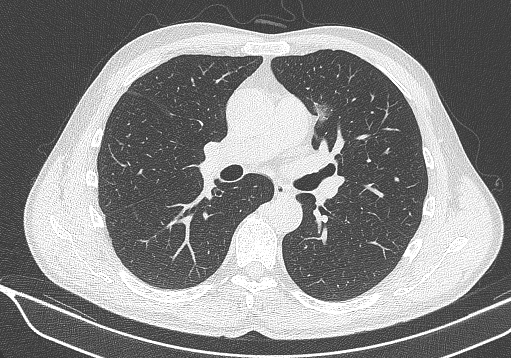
Chest CT, transverse slice at the level of the middle lung zones, lung window settings.
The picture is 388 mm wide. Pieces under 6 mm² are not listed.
On this image: This slice shows a nodule within the mid left lung, with aerated lung around it, anteriorly, about 18 by 15 mm.
Conclusion: Primary lung cancer should be considered.